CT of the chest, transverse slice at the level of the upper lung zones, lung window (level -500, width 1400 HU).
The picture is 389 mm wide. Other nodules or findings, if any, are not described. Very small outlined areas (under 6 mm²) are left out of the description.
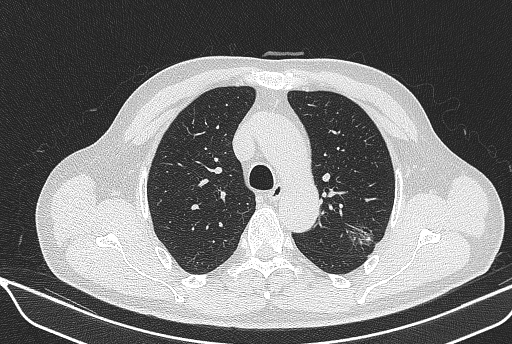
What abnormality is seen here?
This slice shows a nodule within the upper left lung, with aerated lung around it, posteriorly, about 23 by 17 mm. Concerning for primary lung cancer.